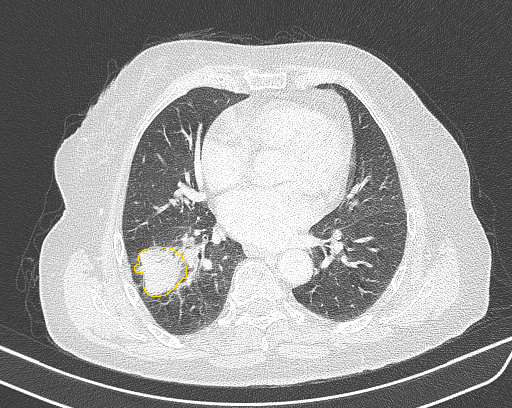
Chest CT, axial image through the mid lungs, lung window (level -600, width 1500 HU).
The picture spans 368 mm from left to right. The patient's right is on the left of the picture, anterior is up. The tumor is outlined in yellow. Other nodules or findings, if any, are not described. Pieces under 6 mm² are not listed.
Findings: Solid mass in the mid right lung, toward the back, about 3.7 x 3.6 cm in this plane.
IMPRESSION: Primary lung cancer should be considered.